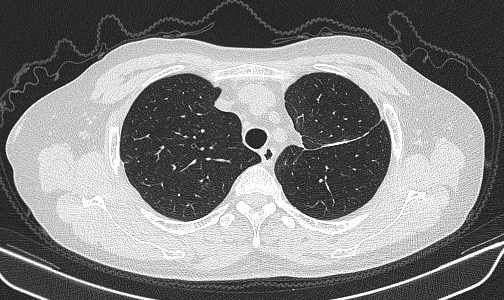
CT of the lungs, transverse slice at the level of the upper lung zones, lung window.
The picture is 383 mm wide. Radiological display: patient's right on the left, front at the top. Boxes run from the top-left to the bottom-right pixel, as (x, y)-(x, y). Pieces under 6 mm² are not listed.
On this image: Nodule within the upper right lung, with aerated lung around it, about 11 x 6 mm in this plane. The tumor is larger on the slices below. Location on the image: (125, 155)-(138, 163).